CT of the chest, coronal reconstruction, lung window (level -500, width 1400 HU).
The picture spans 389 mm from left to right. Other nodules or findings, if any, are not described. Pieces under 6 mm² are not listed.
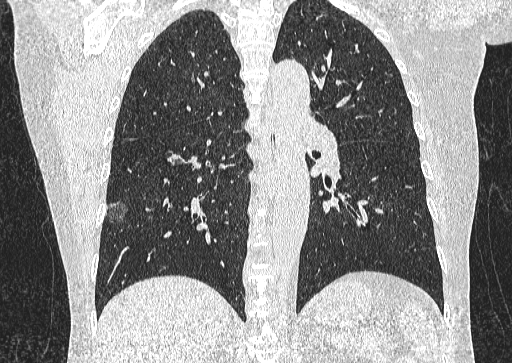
FINDINGS: This plane shows a nodule within the lower right lung, about 21 by 18 mm.
IMPRESSION: Concerning for primary lung cancer.